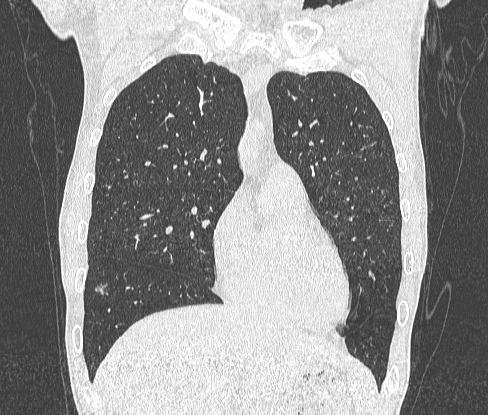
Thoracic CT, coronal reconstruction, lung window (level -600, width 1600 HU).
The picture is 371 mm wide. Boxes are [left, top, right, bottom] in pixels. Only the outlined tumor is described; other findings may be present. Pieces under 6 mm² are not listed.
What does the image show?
Nodule within the lower right lung, with aerated lung around it, about 13 x 12 mm in this plane. Primary lung cancer should be considered.
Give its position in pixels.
Location on the image: [95, 282, 110, 295].